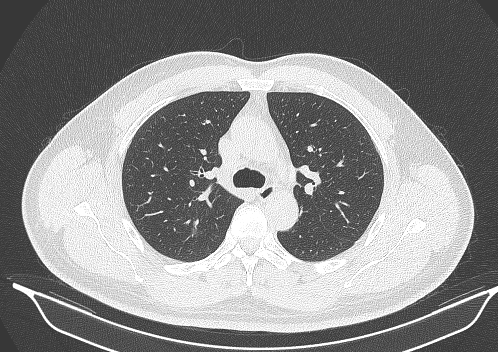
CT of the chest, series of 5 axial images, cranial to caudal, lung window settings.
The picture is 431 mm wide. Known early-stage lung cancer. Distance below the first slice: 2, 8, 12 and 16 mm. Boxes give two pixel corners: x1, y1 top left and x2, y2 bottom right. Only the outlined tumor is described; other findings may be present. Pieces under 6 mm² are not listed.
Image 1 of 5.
A nodule is seen within the upper right lung, with aerated lung around it, posteriorly; it measures about 15 x 8 mm here. This slice lies near the upper end of the tumor. Its bounding box is x1=192 y1=223 x2=198 y2=239.
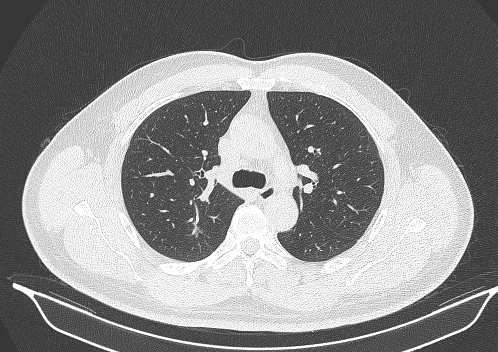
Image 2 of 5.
A nodule is seen within the right lung, with aerated lung around it, toward the back; it measures about 18 by 10 mm here. This slice lies near the upper end of the tumor. Location on the image: x1=192 y1=221 x2=201 y2=240.
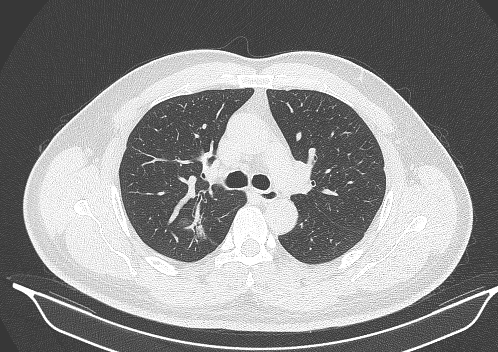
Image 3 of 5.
At this level it is about 2.9 x 2.3 cm. Location on the image: x1=179 y1=212 x2=207 y2=240.
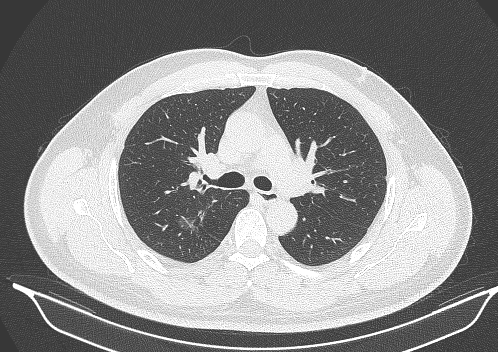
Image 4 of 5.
It measures about 2.2 x 1.9 cm on this slice. Its bounding box is x1=179 y1=213 x2=202 y2=234.
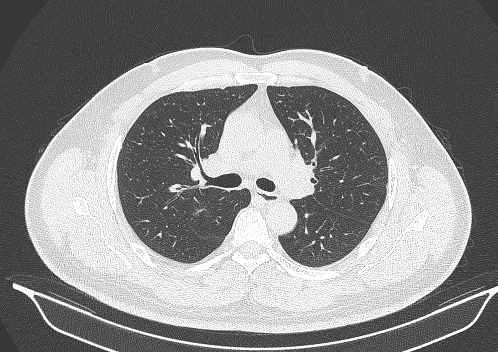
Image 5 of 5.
The nodule measures about 10 by 8 mm here. The tumor is larger on the slices above. Position: x1=184 y1=219 x2=194 y2=226.
Summary: Nodule measuring 29 x 23 mm on its widest slice and 19 mm from top to bottom, volume about 3.6 mL. This is the known early-stage lung cancer.